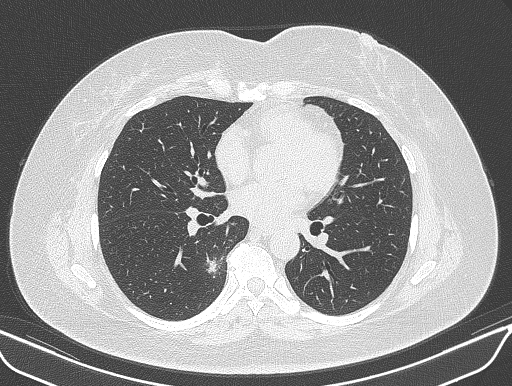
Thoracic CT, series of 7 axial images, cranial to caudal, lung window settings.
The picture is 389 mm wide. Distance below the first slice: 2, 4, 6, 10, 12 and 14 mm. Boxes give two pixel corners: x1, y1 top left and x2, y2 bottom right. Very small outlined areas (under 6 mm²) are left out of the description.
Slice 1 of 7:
There is a nodule within the mid right lung, posteriorly, measuring about 15 x 14 mm on this slice. Location on the image: x1=205 y1=256 x2=223 y2=273.
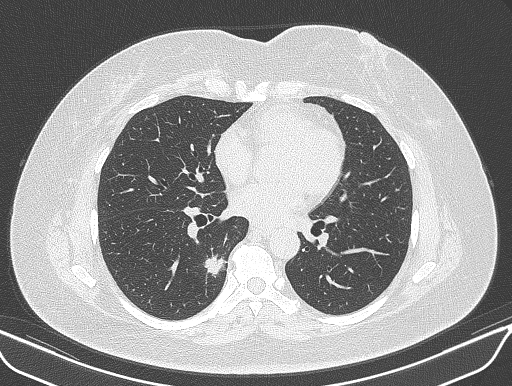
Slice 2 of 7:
At this level it is about 18 x 17 mm. Position: x1=203 y1=255 x2=224 y2=276.
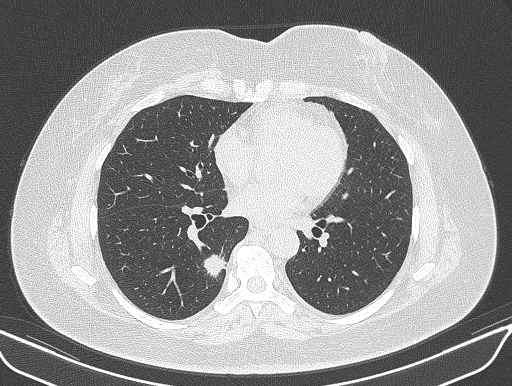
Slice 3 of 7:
This slice shows a solid nodule within the right lung, toward the back, about 2.0 x 1.8 cm. Its bounding box is x1=202 y1=254 x2=227 y2=276.
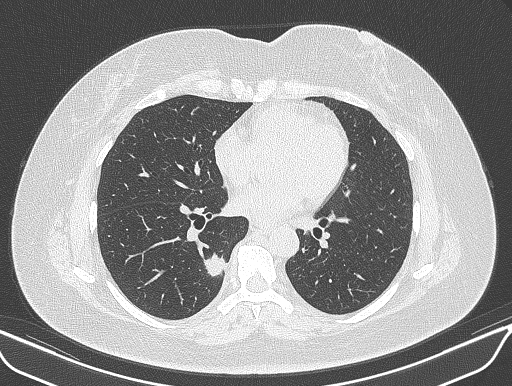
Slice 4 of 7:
At this level it is about 19 by 19 mm. Location on the image: x1=203 y1=253 x2=227 y2=277.
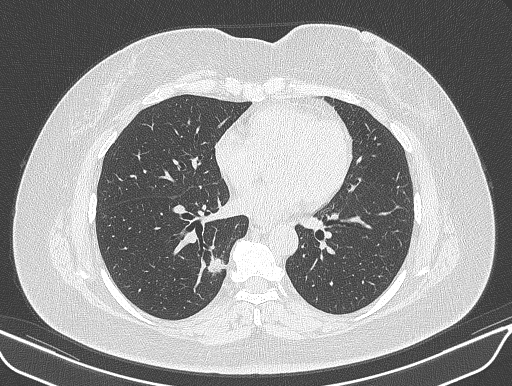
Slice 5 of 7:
It measures about 1.8 x 1.5 cm on this slice. Position: x1=207 y1=254 x2=225 y2=274.
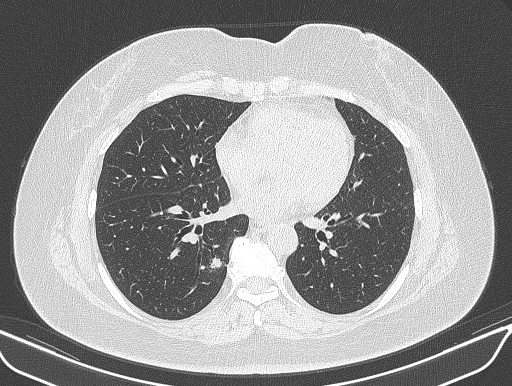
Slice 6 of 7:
It measures about 1.4 x 1.2 cm on this slice. It lies within x1=208 y1=256 x2=223 y2=271.
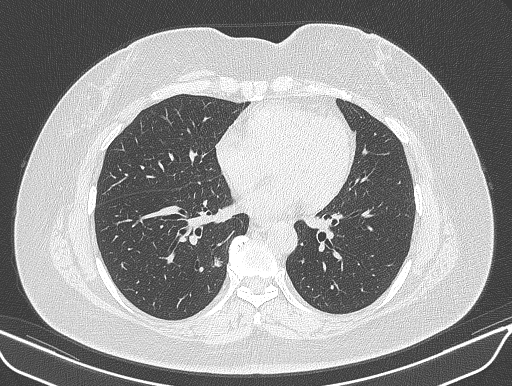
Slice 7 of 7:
The nodule measures about 12 x 9 mm here. This slice lies near the lower end of the tumor. It lies within x1=212 y1=256 x2=223 y2=270.
Conclusion: Solid nodule measuring 19 by 19 mm on its widest slice and 20 mm from top to bottom, volume about 2.9 mL. Concerning for primary lung cancer.